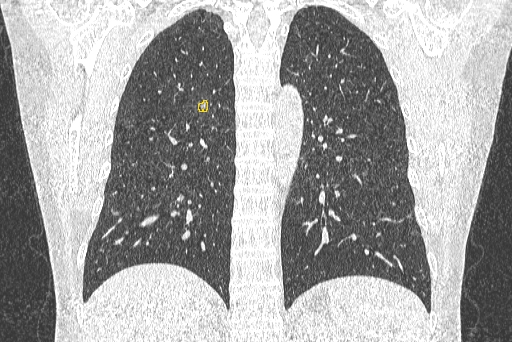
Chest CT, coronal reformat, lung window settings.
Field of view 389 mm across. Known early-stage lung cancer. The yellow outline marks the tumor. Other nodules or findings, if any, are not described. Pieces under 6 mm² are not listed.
FINDINGS: A nodule is seen in the right lung, surrounded by aerated lung; it measures about 9 by 7 mm here. Only the margin of the tumor lies in this plane.